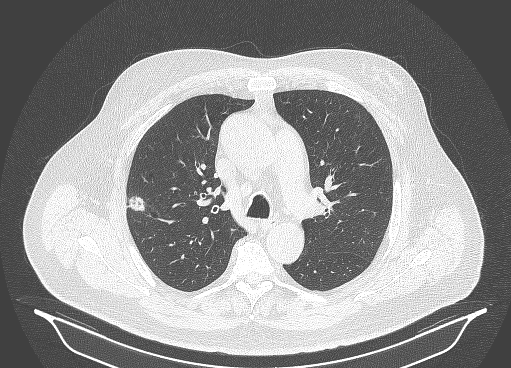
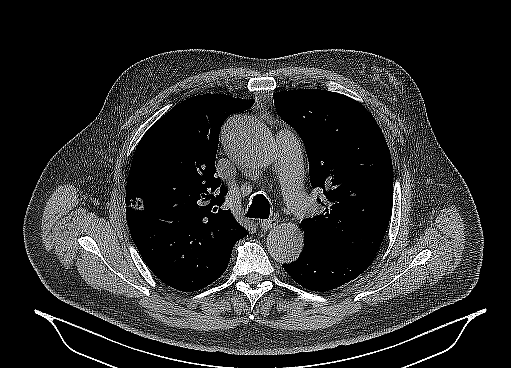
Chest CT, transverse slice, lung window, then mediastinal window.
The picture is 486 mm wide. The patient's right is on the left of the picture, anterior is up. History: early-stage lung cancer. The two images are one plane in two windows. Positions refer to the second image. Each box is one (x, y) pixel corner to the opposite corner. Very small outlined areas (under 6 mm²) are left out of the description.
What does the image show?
There is a solid nodule within the right lung, with aerated lung around it, measuring about 19 x 18 mm on this slice. In keeping with the known early-stage lung cancer.
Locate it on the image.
Its bounding box is (129, 195) to (147, 212).